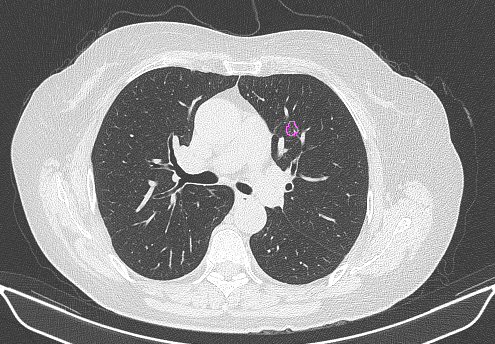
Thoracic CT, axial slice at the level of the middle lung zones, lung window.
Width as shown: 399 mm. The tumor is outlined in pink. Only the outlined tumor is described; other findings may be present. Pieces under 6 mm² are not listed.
Nodule in the mid left lung, surrounded by aerated lung, toward the front, about 11 by 9 mm in this plane. This slice lies near the lower end of the tumor.